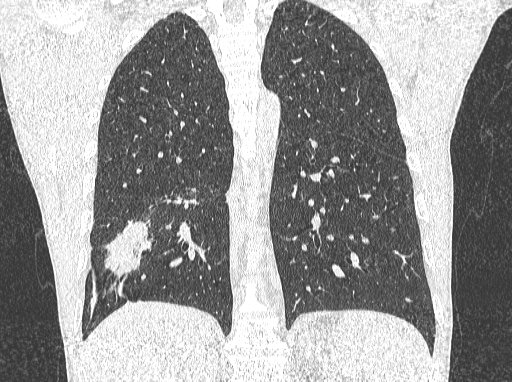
CT of the lungs, coronal reformat, lung window.
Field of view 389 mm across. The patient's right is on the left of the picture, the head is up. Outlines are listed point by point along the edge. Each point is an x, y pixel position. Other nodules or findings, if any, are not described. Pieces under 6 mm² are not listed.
- Findings: A solid mass is seen within the lower right lung, with aerated lung around it; it measures about 4.8 x 3.2 cm here.
- Position: Its edge follows 138,220 141,220 148,225 149,231 146,234 146,237 151,242 151,252 142,255 140,264 136,269 129,269 125,274 108,273 104,264 106,256 104,249 105,243 111,238 116,238 118,232 125,229 127,224.
- Impression: Concerning for primary lung cancer.